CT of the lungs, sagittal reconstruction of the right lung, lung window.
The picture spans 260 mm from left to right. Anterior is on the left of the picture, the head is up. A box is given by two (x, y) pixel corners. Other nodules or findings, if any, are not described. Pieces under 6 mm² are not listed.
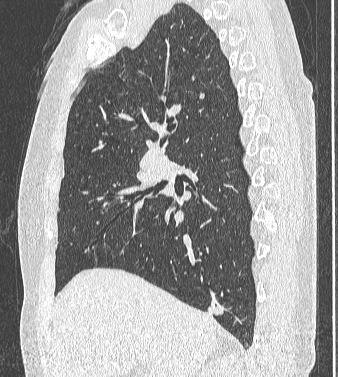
- Findings: There is a solid nodule within the lower right lung, posteriorly, measuring about 1.4 x 1.1 cm on this plane.
- Position: It lies within (208, 304)-(224, 316).
- Impression: Suspicious for primary lung cancer.